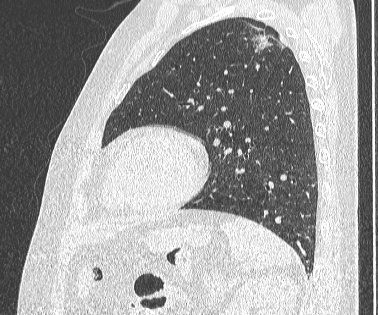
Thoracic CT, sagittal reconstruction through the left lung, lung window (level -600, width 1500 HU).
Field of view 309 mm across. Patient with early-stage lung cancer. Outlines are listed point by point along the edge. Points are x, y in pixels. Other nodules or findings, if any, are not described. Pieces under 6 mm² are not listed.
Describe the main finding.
A nodule is seen in the upper left lung, toward the back; it measures about 25 by 21 mm here. This is the known early-stage lung cancer.
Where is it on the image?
Its outline runs through 264,26 268,27 268,31 272,35 272,38 276,40 277,44 276,48 269,48 268,47 256,48 251,43 250,37 252,32 254,31 258,33 261,32.